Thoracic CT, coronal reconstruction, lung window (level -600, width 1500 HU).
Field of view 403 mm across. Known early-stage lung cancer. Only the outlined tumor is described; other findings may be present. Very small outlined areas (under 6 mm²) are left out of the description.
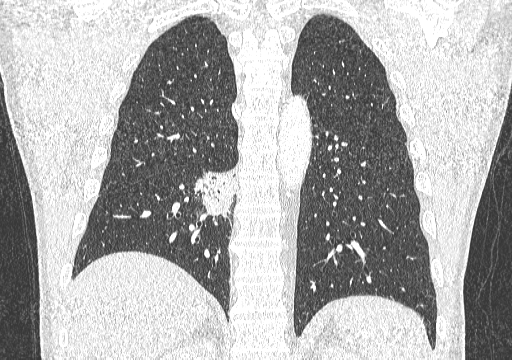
Description: There is a solid mass within the right lung, measuring about 35 by 30 mm on this plane.
Summary: In keeping with the known early-stage lung cancer.